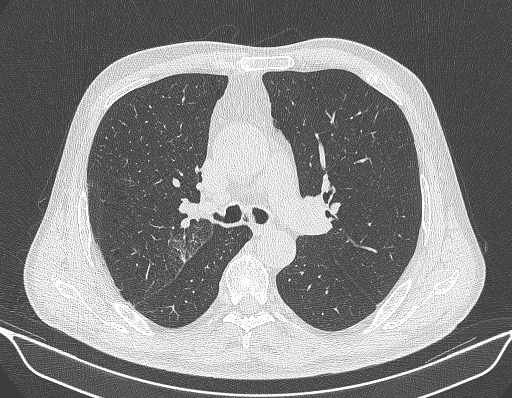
CT of the chest, axial slice, lung window settings.
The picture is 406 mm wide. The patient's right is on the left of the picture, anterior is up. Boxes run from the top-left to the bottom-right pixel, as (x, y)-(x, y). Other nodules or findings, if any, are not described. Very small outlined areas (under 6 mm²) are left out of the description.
Description: Lesion within the mid right lung, with aerated lung around it, toward the back, about 4 x 4 mm in this plane. This slice lies near the lower end of the tumor. It lies within (182, 257)-(186, 259).